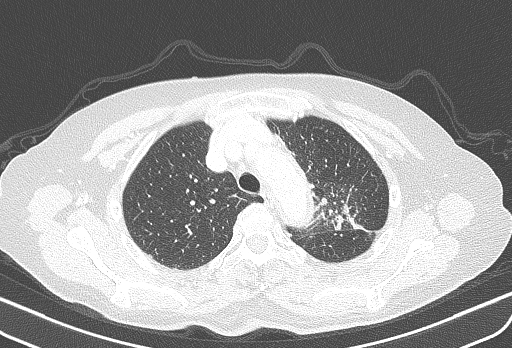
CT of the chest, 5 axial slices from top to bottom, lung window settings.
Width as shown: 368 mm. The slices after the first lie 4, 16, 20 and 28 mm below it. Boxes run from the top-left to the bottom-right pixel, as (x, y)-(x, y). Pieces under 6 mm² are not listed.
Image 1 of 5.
Two separate areas of tumor are outlined on this slice. The tumor lies in the upper left lung, surrounded by aerated lung. Part 1 measures about 2.0 x 1.4 cm. Part 2 measures about 8 x 5 mm. The tumor is larger on the slices below. Part 1. Location on the image: (329, 201)-(348, 227). Part 2. Location on the image: (321, 201)-(330, 206).
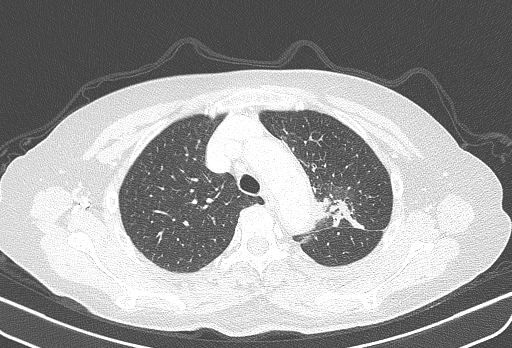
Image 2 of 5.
There is a solid lesion in the upper left lung, measuring about 28 x 22 mm on this slice.
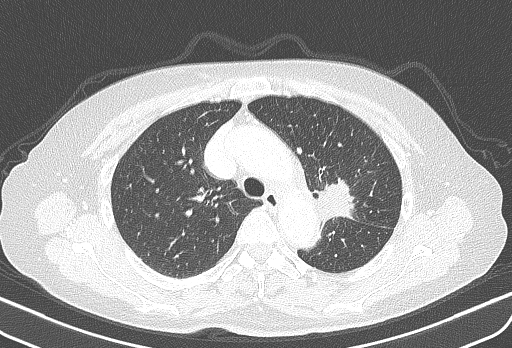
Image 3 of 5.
At this level it is about 33 by 32 mm.
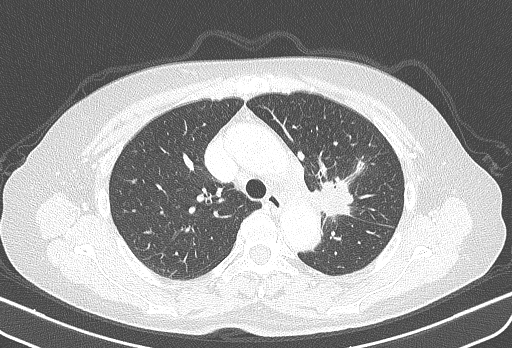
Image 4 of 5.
The solid mass measures about 31 x 28 mm here.
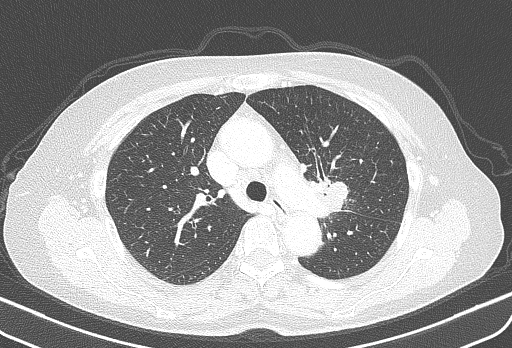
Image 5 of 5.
Solid mass in the left lung, about 3.2 x 2.4 cm in this plane.
IMPRESSION: The solid mass measures 33 by 32 mm at its widest and spans 39 mm craniocaudally. Concerning for primary lung cancer.